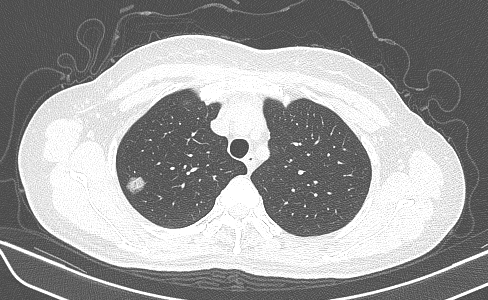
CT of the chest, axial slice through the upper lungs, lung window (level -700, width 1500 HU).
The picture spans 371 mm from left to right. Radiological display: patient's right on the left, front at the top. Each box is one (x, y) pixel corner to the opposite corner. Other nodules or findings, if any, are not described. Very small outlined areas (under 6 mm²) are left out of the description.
Findings: This slice shows a nodule in the upper right lung, surrounded by aerated lung, about 16 x 14 mm. It lies within (126, 176) to (145, 193).
IMPRESSION: Concerning for primary lung cancer.